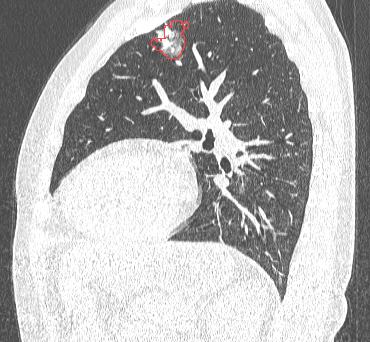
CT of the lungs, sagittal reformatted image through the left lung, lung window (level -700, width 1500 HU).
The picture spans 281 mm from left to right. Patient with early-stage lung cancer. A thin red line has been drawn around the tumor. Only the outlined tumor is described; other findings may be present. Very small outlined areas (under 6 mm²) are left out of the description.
- Findings: Two separate areas of tumor are outlined on this plane. The tumor lies in the upper left lung, surrounded by aerated lung, toward the front. Part 1 measures about 30 x 24 mm. Part 2 measures about 5 x 3 mm.
- Impression: In keeping with the known early-stage lung cancer.